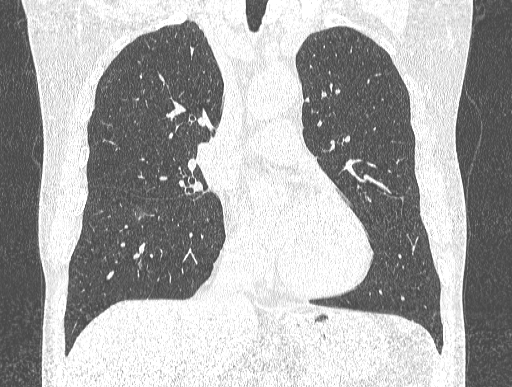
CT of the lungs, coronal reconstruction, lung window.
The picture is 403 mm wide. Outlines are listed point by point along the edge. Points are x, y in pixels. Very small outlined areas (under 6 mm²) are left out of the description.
Nodule in the right lung, surrounded by aerated lung, about 15 x 12 mm in this plane. Outline: 136,206 140,206 140,209 145,212 145,218 140,223 133,223 131,219 131,216 134,214 134,208. Concerning for primary lung cancer.